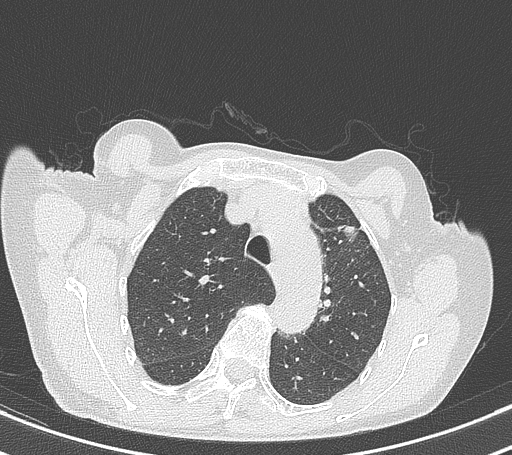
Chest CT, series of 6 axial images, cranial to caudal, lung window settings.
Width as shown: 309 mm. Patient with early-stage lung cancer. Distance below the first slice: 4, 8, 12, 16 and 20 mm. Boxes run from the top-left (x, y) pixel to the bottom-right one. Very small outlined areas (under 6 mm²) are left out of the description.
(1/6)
Nodule in the upper left lung, toward the front, about 9 by 6 mm in this plane. This slice lies near the upper end of the tumor. It lies within (346, 231) to (359, 240).
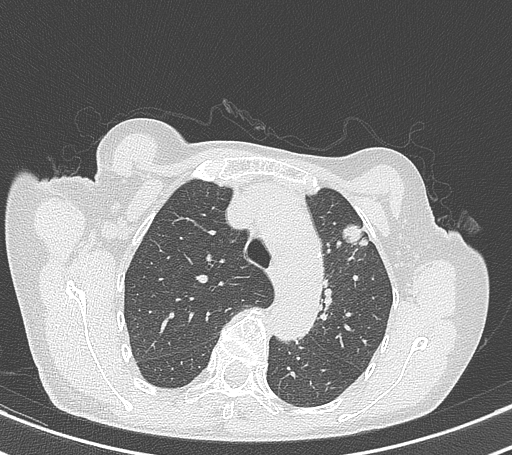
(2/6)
This slice shows a nodule in the upper left lung, anteriorly, about 18 x 16 mm. Its bounding box is (343, 224) to (369, 246).
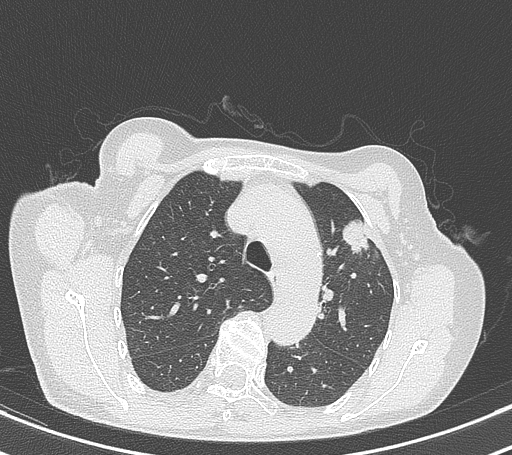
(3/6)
Solid nodule within the left lung, toward the front, about 21 x 20 mm in this plane. Its bounding box is (341, 220) to (370, 254).
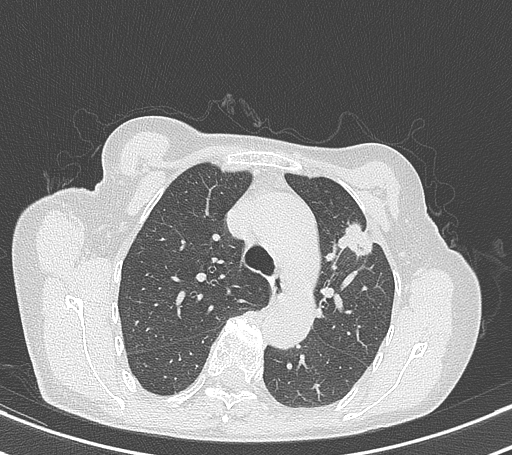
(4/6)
There is a solid nodule within the left lung, measuring about 22 by 19 mm on this slice. Its bounding box is (337, 223) to (371, 255).
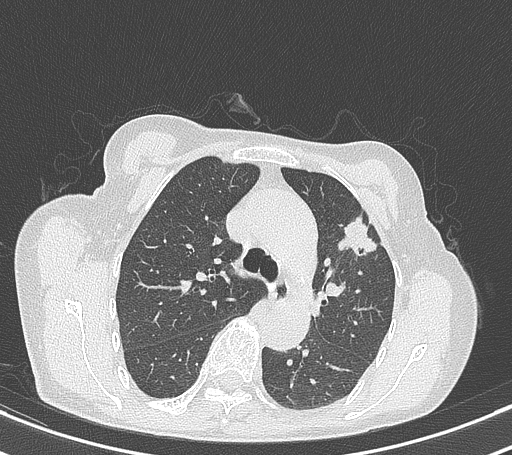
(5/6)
Solid nodule within the left lung, with aerated lung around it, about 26 by 24 mm in this plane. Its bounding box is (338, 215) to (377, 257).
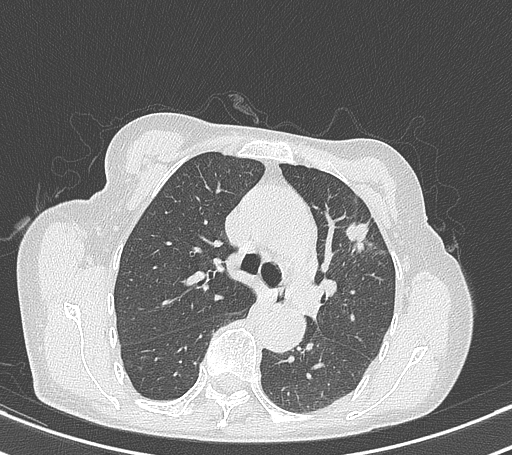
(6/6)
The solid nodule measures about 2.0 x 1.6 cm here. It lies within (345, 223) to (369, 251).
Conclusion: The solid nodule measures 26 x 24 mm at its widest and spans 26 mm craniocaudally. In keeping with the known early-stage lung cancer.